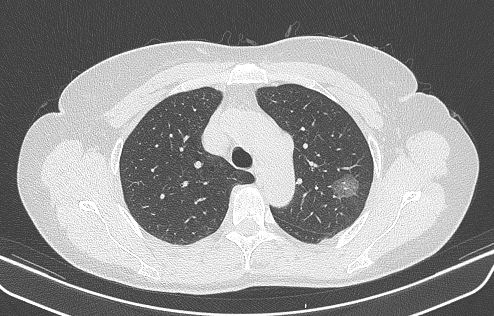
Chest CT, axial image, lung window (level -600, width 1600 HU).
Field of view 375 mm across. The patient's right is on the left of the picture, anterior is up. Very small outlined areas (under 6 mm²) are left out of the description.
Description: Nodule within the upper left lung, with aerated lung around it, about 2.2 x 1.9 cm in this plane.
Impression: Concerning for primary lung cancer.